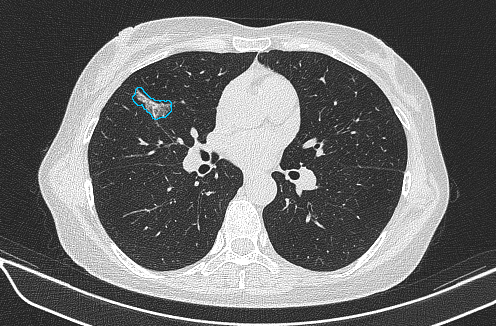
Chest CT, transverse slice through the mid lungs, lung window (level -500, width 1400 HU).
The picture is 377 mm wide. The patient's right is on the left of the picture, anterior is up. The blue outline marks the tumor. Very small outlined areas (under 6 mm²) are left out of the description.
Findings: Mass in the mid right lung, surrounded by aerated lung, toward the front, about 3.1 x 1.7 cm in this plane.
IMPRESSION: Suspicious for primary lung cancer.